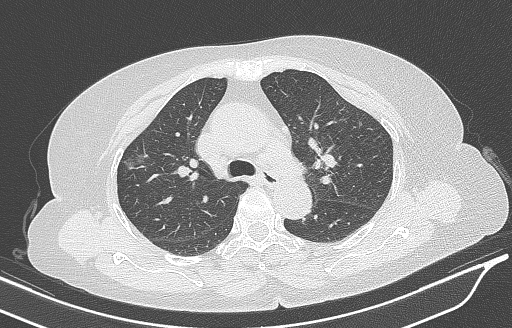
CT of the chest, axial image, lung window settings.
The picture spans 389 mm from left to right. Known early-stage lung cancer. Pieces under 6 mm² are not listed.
Findings: This slice shows a nodule within the right lung, with aerated lung around it, about 2.2 x 1.5 cm.
Conclusion: In keeping with the known early-stage lung cancer.